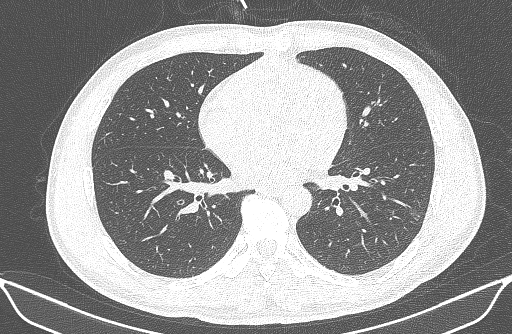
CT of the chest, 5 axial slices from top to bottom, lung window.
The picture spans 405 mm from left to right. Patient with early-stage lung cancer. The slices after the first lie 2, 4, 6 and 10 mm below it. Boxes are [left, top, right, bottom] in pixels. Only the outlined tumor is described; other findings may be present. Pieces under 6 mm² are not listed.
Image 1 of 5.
Nodule within the left lung, with aerated lung around it, toward the back, about 9 x 6 mm in this plane. The tumor is larger on the slices below. It lies within [411, 212, 421, 220].
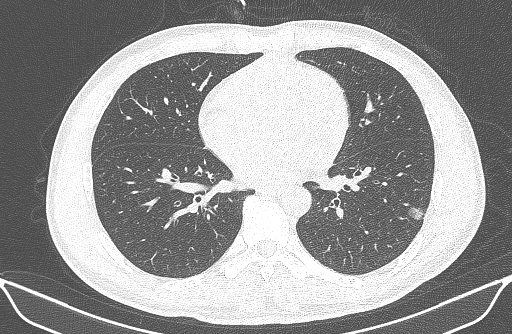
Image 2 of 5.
A nodule is seen in the left lung, posteriorly; it measures about 14 by 12 mm here. It lies within [409, 206, 423, 220].
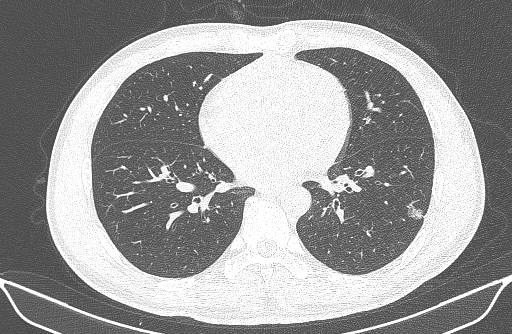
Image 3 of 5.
Nodule in the left lung, surrounded by aerated lung, posteriorly, about 1.4 x 1.2 cm in this plane. It lies within [408, 205, 423, 218].
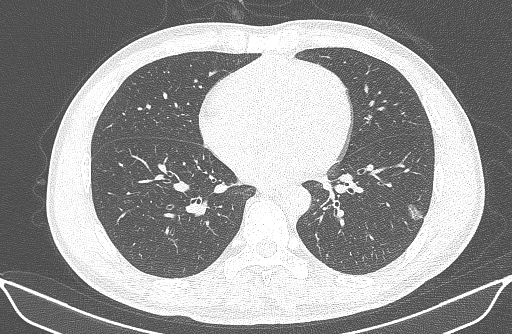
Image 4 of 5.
Nodule within the lower left lung, with aerated lung around it, toward the back, about 16 by 10 mm in this plane. It lies within [407, 203, 423, 220].
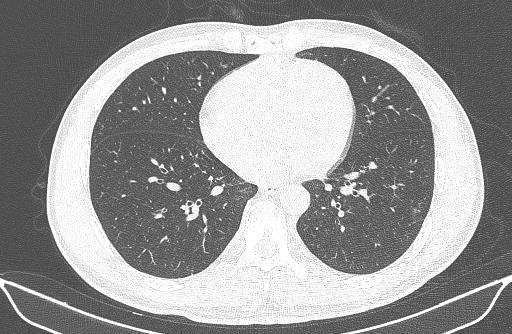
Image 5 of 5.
The nodule measures about 12 x 12 mm here. Location on the image: [410, 208, 422, 220].
Impression: Nodule measuring 16 x 10 mm on its widest slice and 15 mm from top to bottom, volume about 1.1 mL. In keeping with the known early-stage lung cancer.